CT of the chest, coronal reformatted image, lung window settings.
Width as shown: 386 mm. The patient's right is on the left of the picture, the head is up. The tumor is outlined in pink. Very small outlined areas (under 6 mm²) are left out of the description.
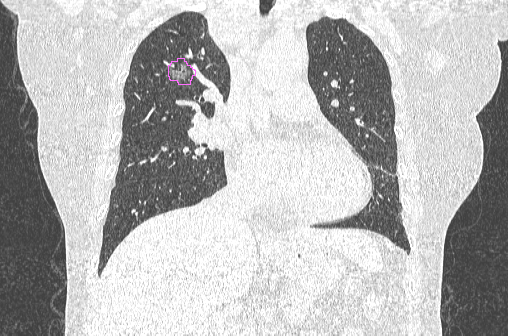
On this image: A nodule is seen in the upper right lung, surrounded by aerated lung; it measures about 21 by 18 mm here.
Summary: Suspicious for primary lung cancer.